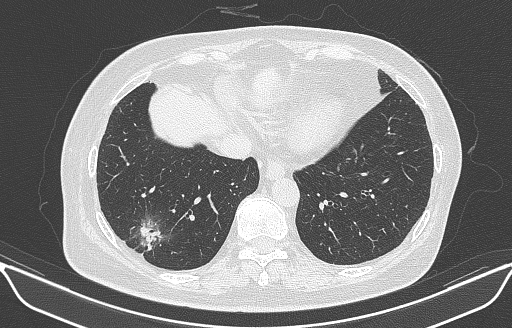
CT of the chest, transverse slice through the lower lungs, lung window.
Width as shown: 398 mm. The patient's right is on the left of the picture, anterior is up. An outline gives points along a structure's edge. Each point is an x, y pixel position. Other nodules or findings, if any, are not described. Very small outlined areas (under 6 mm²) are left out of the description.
On this image: There is a nodule in the lower right lung, surrounded by aerated lung, posteriorly, measuring about 2.5 x 2.2 cm on this slice. Its edge follows 148,221 153,222 158,221 159,222 160,230 159,234 162,237 162,240 161,241 157,240 152,248 144,249 146,246 145,241 140,240 139,242 139,237 141,234 139,225 141,223 146,223.
Summary: Primary lung cancer should be considered.